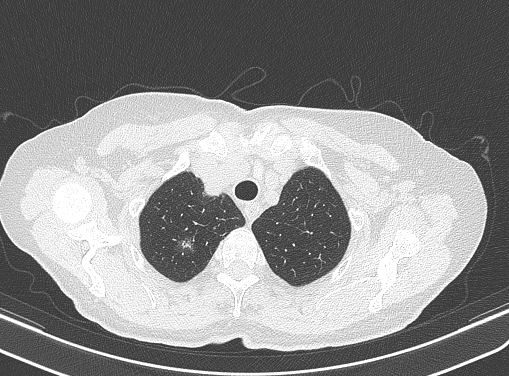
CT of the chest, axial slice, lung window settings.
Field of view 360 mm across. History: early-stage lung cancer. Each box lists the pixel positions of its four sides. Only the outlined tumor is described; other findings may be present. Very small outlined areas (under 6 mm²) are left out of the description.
On this image: This slice shows a nodule within the upper right lung, with aerated lung around it, about 1.4 x 1.2 cm. Position: left=178, top=236, right=195, bottom=251.
Conclusion: This is the known early-stage lung cancer.